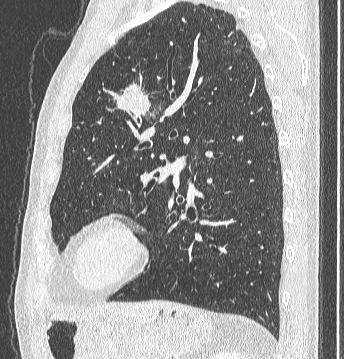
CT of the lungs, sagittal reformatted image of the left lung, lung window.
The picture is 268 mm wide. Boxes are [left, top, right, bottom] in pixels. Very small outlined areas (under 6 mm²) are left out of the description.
FINDINGS: A solid nodule is seen in the left lung; it measures about 27 x 23 mm here. Its bounding box is [117, 89, 148, 118].
Impression: Concerning for primary lung cancer.